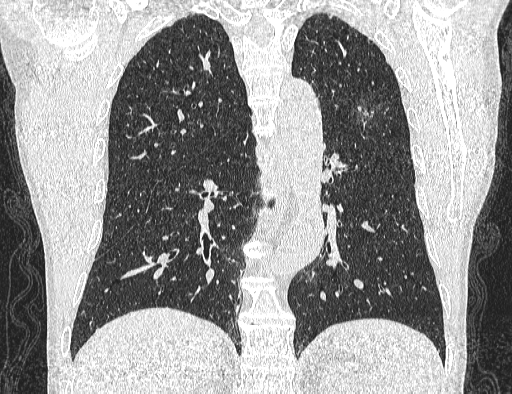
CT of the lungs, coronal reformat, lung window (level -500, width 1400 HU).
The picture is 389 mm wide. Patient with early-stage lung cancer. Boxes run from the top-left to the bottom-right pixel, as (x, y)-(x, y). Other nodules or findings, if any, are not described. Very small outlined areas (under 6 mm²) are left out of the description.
The outlined tumor is cut in two separate parts on this plane. The tumor lies in the left lung, surrounded by aerated lung. Part 1 measures about 30 by 22 mm. Part 2 measures about 7 x 5 mm. Part 1. Location on the image: (350, 100)-(384, 129). Part 2. Position: (383, 113)-(390, 120). In keeping with the known early-stage lung cancer.